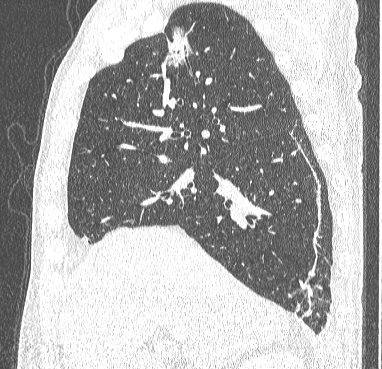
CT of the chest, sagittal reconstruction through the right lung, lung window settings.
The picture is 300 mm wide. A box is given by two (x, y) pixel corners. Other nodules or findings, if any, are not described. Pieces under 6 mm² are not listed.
- Findings: There is a solid mass in the upper right lung, surrounded by aerated lung, measuring about 33 by 21 mm on this plane.
- Position: It lies within (168, 25)-(191, 63).
- Impression: Suspicious for primary lung cancer.